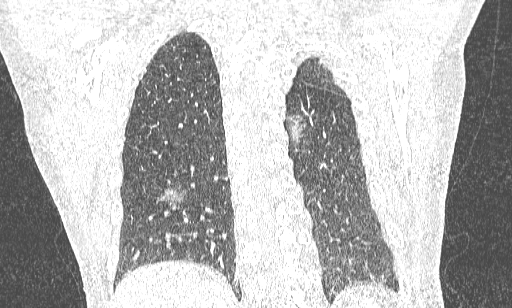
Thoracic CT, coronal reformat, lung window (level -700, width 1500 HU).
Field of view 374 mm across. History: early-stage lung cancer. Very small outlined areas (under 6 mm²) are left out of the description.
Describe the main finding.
There is a nodule within the lower right lung, with aerated lung around it, measuring about 1.6 x 1.5 cm on this plane. In keeping with the known early-stage lung cancer.